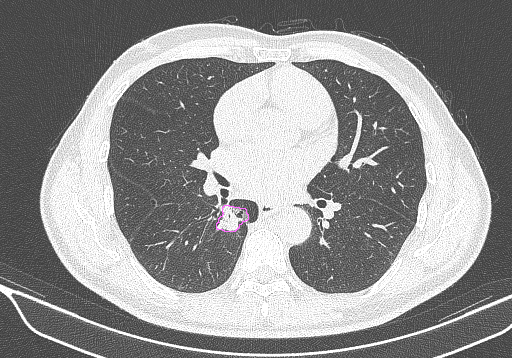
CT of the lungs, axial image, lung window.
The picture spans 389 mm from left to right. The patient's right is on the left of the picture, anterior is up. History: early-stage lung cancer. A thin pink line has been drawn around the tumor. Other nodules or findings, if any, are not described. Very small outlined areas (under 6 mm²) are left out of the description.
On this image: This slice shows a nodule in the mid right lung, about 2.6 x 2.0 cm.
IMPRESSION: This is the known early-stage lung cancer.